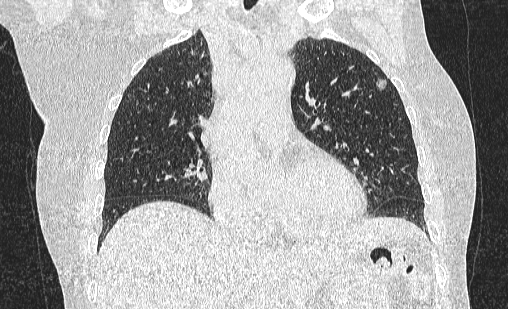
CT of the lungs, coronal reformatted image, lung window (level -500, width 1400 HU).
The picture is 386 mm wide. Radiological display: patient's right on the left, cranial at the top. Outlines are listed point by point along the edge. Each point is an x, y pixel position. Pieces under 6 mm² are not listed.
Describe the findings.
This plane shows a nodule within the left lung, with aerated lung around it, about 9 x 8 mm. This plane passes near the tumor's edge.
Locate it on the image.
Its outline runs through (382, 78) (385, 79) (385, 86) (377, 87) (376, 84) (377, 80) (380, 80).